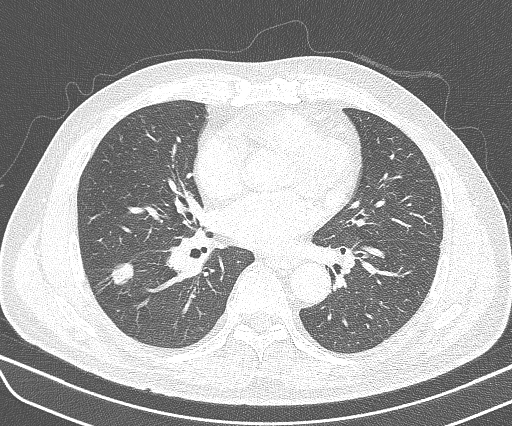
Thoracic CT, axial slice, lung window.
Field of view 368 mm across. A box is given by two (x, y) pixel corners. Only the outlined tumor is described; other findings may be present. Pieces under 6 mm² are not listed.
On this image: This slice shows a solid nodule in the right lung, surrounded by aerated lung, about 19 x 15 mm. Its bounding box is (111, 263)-(132, 285).
Summary: Primary lung cancer should be considered.